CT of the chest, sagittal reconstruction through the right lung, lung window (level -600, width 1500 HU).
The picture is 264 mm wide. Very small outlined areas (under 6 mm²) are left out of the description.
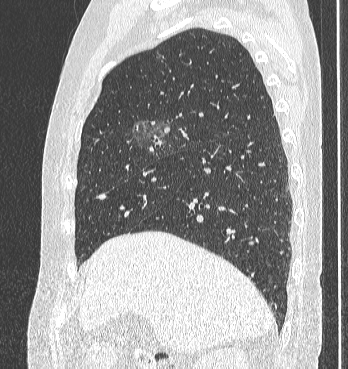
On this image: There is a mass in the mid right lung, surrounded by aerated lung, measuring about 36 by 31 mm on this plane.
Impression: Concerning for primary lung cancer.